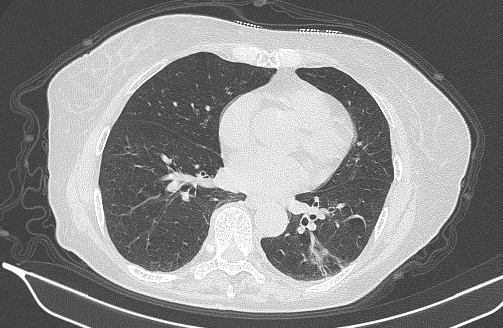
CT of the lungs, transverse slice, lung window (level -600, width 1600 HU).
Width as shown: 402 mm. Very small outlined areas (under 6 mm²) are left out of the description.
FINDINGS: Nodule within the left lung, with aerated lung around it, toward the back, about 19 by 17 mm in this plane.
IMPRESSION: Suspicious for primary lung cancer.